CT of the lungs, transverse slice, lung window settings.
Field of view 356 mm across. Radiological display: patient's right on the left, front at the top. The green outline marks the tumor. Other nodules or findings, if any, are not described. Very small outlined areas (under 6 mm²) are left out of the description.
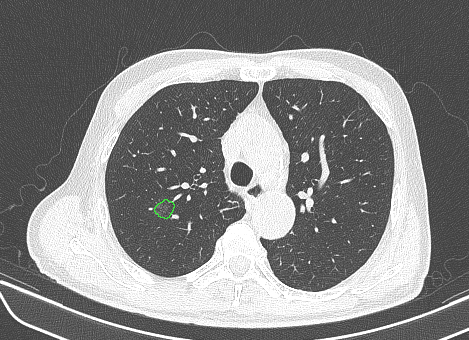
On this image: A nodule is seen within the right lung, with aerated lung around it; it measures about 1.5 x 1.3 cm here.
IMPRESSION: Suspicious for primary lung cancer.